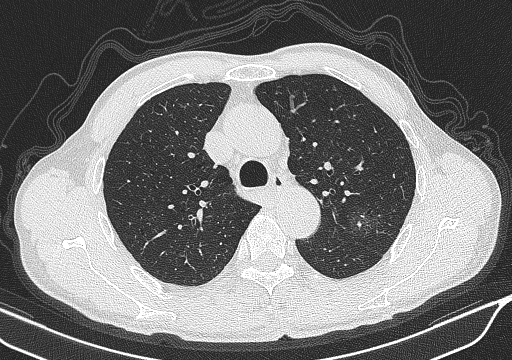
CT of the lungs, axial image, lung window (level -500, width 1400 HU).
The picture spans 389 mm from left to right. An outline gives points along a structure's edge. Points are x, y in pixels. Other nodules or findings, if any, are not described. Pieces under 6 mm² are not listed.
Findings: This slice shows a lesion in the left lung, surrounded by aerated lung, about 27 by 16 mm. Its outline runs through 363,212 375,212 378,216 381,216 383,220 381,222 376,221 377,226 368,231 353,231 351,229 351,225 360,225 361,223 355,221 350,222 348,218 350,216 360,216.
Impression: Suspicious for primary lung cancer.